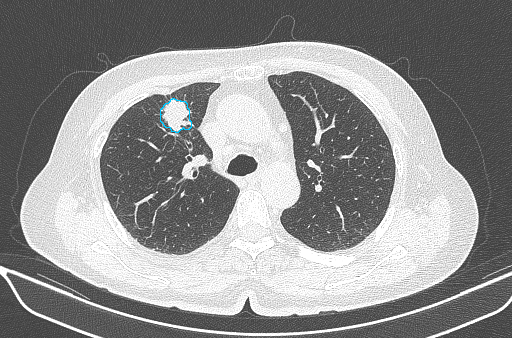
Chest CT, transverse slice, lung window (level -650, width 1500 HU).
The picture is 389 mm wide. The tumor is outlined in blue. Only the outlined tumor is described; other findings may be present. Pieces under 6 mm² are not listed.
FINDINGS: This slice shows a solid nodule in the right lung, surrounded by aerated lung, anteriorly, about 26 x 24 mm.
Impression: Primary lung cancer should be considered.